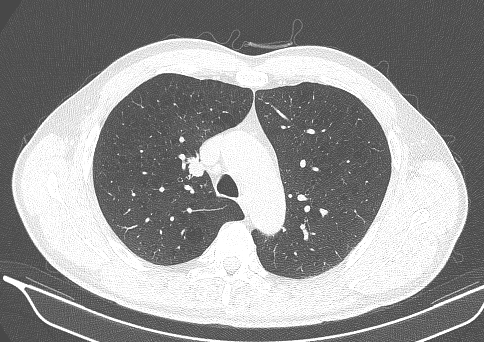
CT of the lungs, axial image through the upper lungs, lung window.
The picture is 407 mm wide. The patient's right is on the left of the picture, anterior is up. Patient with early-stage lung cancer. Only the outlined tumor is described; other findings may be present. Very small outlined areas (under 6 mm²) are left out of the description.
On this image: This slice shows a solid nodule in the upper right lung, about 1.9 x 1.5 cm.
IMPRESSION: This is the known early-stage lung cancer.